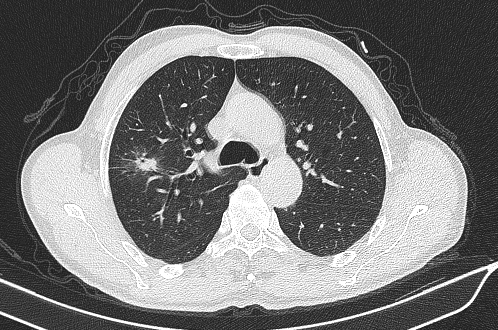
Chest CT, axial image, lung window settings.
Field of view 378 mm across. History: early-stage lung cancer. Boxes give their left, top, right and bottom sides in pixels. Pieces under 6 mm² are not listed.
Mass within the right lung, with aerated lung around it, about 3.1 x 1.9 cm in this plane. Location on the image: left=128, top=150, right=166, bottom=175. In keeping with the known early-stage lung cancer.